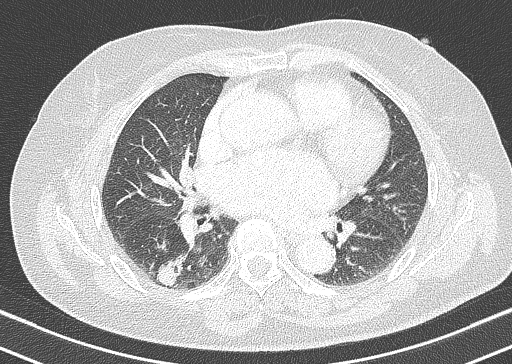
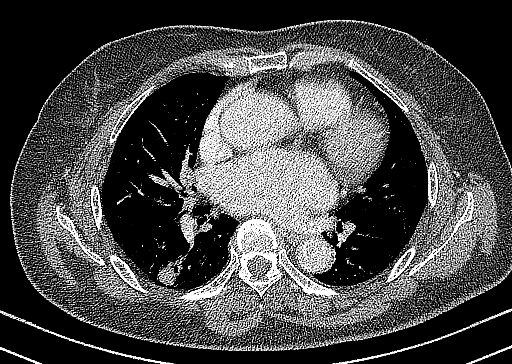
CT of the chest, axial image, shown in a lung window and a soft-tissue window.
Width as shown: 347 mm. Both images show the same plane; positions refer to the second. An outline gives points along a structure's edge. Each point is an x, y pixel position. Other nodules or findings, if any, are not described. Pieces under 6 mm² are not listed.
FINDINGS: This slice shows a solid lesion in the right lung, toward the back, about 22 x 18 mm. It has a median attenuation of about 35 HU. Its edge follows 176,260 181,261 184,264 181,270 181,274 177,278 177,283 174,286 167,286 161,283 155,277 156,267 159,264 166,264 169,261.
Impression: Concerning for primary lung cancer.